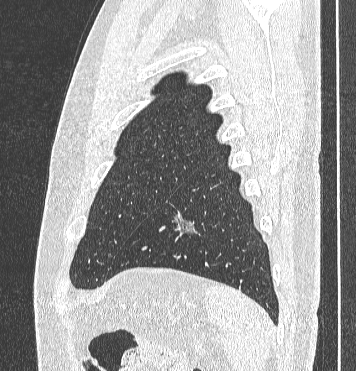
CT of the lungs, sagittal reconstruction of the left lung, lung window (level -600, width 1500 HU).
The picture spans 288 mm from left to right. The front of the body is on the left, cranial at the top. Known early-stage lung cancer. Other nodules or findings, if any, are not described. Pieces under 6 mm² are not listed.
A nodule is seen within the lower left lung, with aerated lung around it; it measures about 23 x 14 mm here. In keeping with the known early-stage lung cancer.